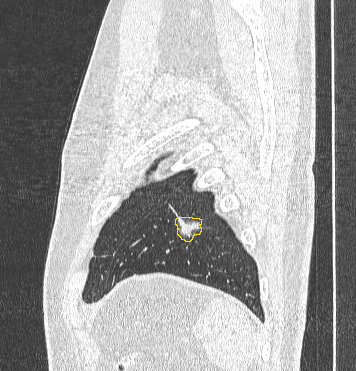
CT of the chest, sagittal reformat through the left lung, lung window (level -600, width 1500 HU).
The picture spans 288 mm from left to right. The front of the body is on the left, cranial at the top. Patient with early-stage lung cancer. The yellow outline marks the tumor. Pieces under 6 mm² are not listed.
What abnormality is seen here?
This plane shows a nodule in the lower left lung, surrounded by aerated lung, about 22 by 20 mm. This is the known early-stage lung cancer.